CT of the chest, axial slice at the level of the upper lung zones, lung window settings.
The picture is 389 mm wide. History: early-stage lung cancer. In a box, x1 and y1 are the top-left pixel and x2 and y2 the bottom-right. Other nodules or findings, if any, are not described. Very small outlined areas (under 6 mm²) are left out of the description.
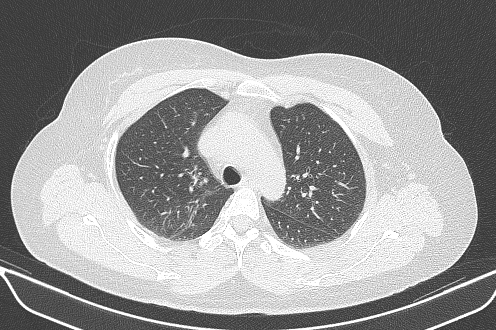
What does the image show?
A nodule is seen in the upper left lung, surrounded by aerated lung; it measures about 10 x 8 mm here. This slice lies near the lower end of the tumor.
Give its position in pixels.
Position: x1=335 y1=178 x2=344 y2=189.